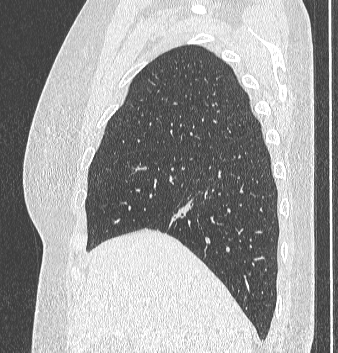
Chest CT, sagittal reformat of the right lung, lung window (level -600, width 1600 HU).
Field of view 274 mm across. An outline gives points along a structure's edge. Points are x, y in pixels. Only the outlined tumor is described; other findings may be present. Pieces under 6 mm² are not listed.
FINDINGS: Nodule within the lower right lung, with aerated lung around it, about 2.2 x 1.0 cm in this plane. Outline: (187, 202) (191, 206) (191, 209) (186, 213) (186, 215) (179, 216) (178, 219) (176, 216) (175, 221) (173, 222) (170, 221) (170, 218) (173, 216) (173, 212) (177, 211) (181, 205) (186, 205).
Conclusion: Primary lung cancer should be considered.